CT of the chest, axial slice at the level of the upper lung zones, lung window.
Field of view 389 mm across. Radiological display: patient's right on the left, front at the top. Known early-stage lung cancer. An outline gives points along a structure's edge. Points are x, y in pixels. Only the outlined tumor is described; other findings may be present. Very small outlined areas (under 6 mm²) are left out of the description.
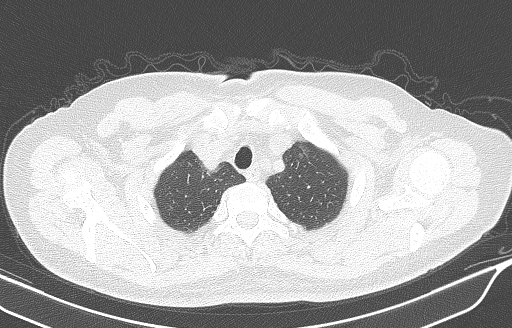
FINDINGS: This slice shows a nodule within the upper left lung, with aerated lung around it, about 16 x 7 mm. This slice lies near the upper end of the tumor. Outline: 300,144 303,144 305,148 309,149 309,155 312,157 311,161 308,161 307,158 304,156 304,150 299,148.